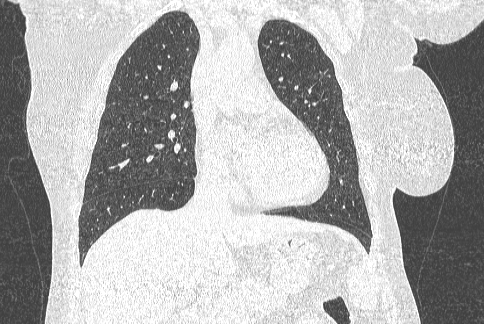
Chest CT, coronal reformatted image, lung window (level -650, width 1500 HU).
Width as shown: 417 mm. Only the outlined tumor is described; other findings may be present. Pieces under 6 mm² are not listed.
{"findings": "A nodule is seen in the upper left lung, surrounded by aerated lung; it measures about 17 by 12 mm here.", "impression": "Suspicious for primary lung cancer."}